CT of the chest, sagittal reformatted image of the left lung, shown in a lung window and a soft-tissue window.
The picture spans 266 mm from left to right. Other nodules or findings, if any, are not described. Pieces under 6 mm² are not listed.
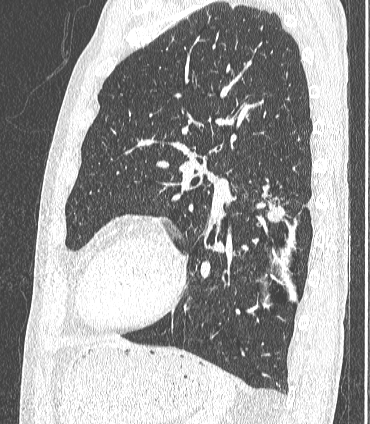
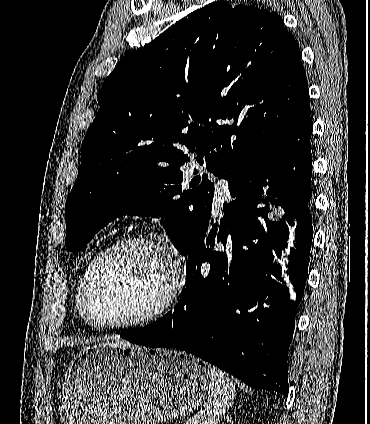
On this image: This plane shows a solid nodule within the mid left lung, toward the back, about 21 by 16 mm.
Summary: Primary lung cancer should be considered.